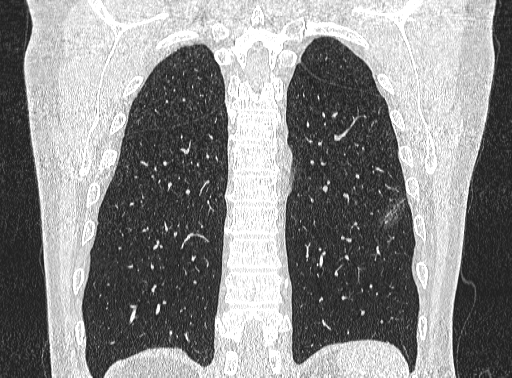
CT of the lungs, coronal reformatted image, lung window.
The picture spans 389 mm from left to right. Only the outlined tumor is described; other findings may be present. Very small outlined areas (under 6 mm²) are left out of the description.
{"findings": "There is a nodule within the left lung, with aerated lung around it, measuring about 24 x 15 mm on this plane.", "impression": "Suspicious for primary lung cancer."}